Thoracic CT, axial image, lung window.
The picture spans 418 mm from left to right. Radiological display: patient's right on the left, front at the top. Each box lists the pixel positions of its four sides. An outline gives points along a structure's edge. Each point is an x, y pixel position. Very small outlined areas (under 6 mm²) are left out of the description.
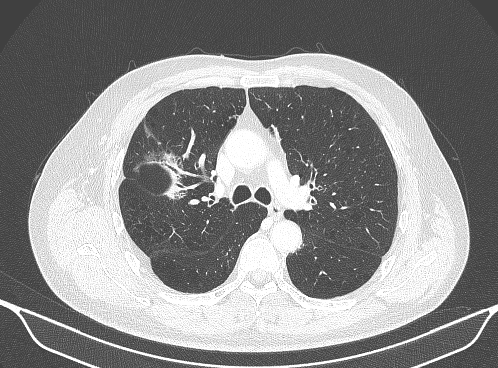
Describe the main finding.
The outlined tumor is cut in two separate parts on this slice. The tumor lies within the right lung, with aerated lung around it. Part 1 measures about 53 x 38 mm. Part 2 measures about 6 by 5 mm. Primary lung cancer should be considered.
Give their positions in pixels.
Part 1. Its edge follows (150, 150) (159, 158) (162, 154) (179, 155) (188, 168) (190, 191) (186, 198) (175, 202) (161, 198) (171, 190) (166, 183) (172, 185) (167, 166) (161, 168) (159, 163) (155, 163) (152, 167) (147, 161) (141, 161) (135, 168) (141, 156) (150, 157). Part 2. Its bounding box is left=161, top=170, right=165, bottom=176.